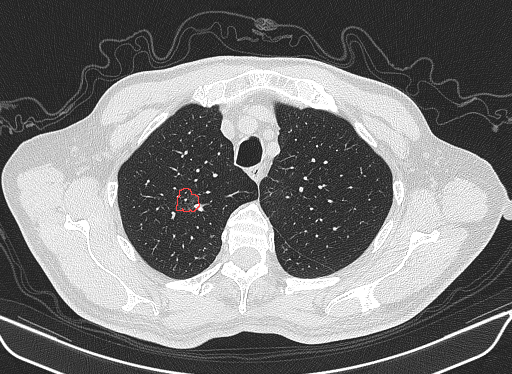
Thoracic CT, transverse slice at the level of the upper lung zones, lung window.
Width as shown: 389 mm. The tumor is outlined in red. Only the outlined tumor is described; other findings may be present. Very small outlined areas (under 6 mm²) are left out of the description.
FINDINGS: This slice shows a lesion in the upper right lung, surrounded by aerated lung, about 1.8 x 1.8 cm. The tumor is larger on the slices above.